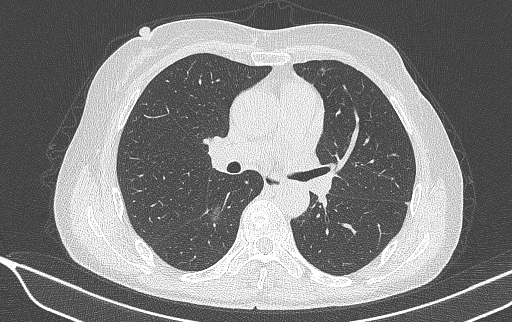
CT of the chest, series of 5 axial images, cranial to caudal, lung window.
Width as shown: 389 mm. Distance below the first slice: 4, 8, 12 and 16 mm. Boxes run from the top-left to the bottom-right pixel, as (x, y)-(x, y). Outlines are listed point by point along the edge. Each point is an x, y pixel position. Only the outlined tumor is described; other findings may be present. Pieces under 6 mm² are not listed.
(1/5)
A nodule is seen within the mid right lung, toward the back; it measures about 18 by 14 mm here. It lies within (199, 206)-(221, 225).
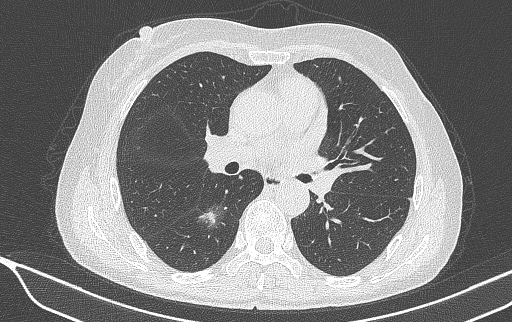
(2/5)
The nodule measures about 24 by 20 mm here. Location on the image: (198, 202)-(223, 230).
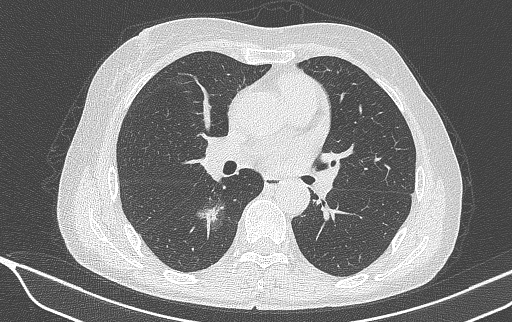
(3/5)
At this level it is about 2.6 x 2.3 cm. Position: (195, 201)-(225, 229).
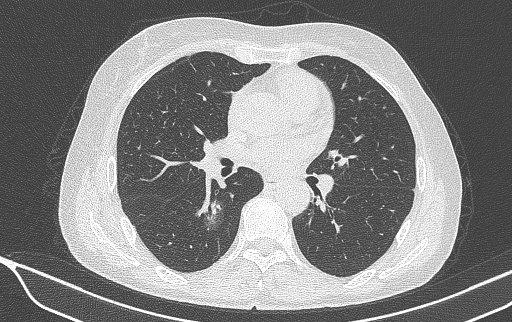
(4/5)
It measures about 24 by 23 mm on this slice. Its bounding box is (195, 201)-(224, 229).
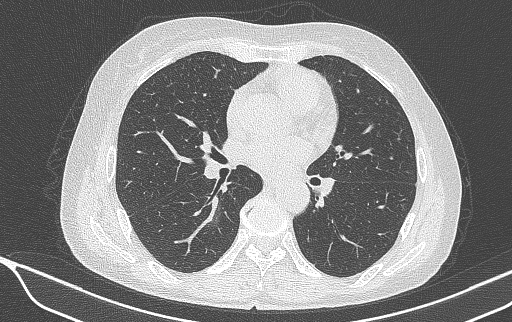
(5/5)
It measures about 16 by 14 mm on this slice. This slice lies near the lower end of the tumor. Outline: (211, 204) (215, 206) (215, 213) (213, 215) (219, 219) (217, 223) (212, 222) (208, 223) (206, 221) (203, 222) (201, 220) (201, 217) (203, 215) (206, 216) (209, 213) (209, 206).
IMPRESSION: The nodule measures 2.6 x 2.3 cm at its widest and spans 23 mm craniocaudally. Suspicious for primary lung cancer.